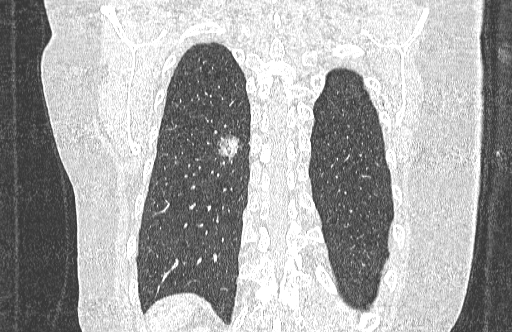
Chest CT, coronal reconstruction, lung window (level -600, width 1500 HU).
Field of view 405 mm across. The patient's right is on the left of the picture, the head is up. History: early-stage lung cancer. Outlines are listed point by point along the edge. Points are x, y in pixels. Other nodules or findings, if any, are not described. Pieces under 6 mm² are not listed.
- Findings: A lesion is seen in the mid right lung; it measures about 24 by 20 mm here.
- Position: Its outline runs through (228, 134) (233, 134) (234, 137) (239, 137) (239, 143) (241, 147) (237, 148) (238, 152) (235, 156) (226, 156) (222, 158) (217, 156) (215, 153) (217, 149) (221, 148) (220, 146) (217, 146) (217, 140) (222, 140) (227, 137).
- Impression: In keeping with the known early-stage lung cancer.